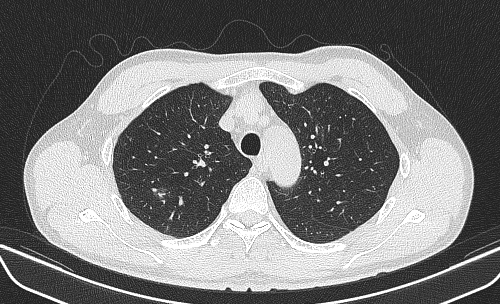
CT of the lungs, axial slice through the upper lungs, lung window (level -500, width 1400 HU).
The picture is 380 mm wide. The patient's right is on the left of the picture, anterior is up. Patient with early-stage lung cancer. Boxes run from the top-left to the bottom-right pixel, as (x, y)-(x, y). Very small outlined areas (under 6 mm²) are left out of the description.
Description: This slice shows a nodule in the upper right lung, surrounded by aerated lung, about 12 x 10 mm. Its bounding box is (155, 187)-(168, 198).
Conclusion: In keeping with the known early-stage lung cancer.